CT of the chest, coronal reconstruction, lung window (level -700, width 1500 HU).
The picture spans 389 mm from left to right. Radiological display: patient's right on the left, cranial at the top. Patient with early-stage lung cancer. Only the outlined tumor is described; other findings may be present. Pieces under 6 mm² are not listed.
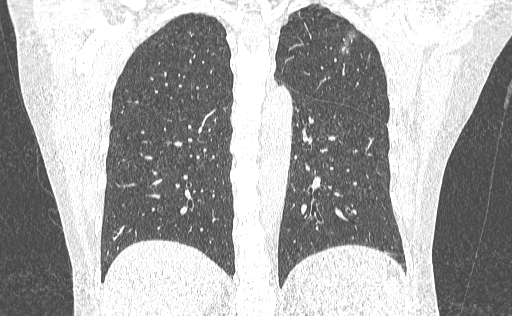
Nodule in the upper left lung, surrounded by aerated lung, about 23 by 10 mm in this plane. In keeping with the known early-stage lung cancer.